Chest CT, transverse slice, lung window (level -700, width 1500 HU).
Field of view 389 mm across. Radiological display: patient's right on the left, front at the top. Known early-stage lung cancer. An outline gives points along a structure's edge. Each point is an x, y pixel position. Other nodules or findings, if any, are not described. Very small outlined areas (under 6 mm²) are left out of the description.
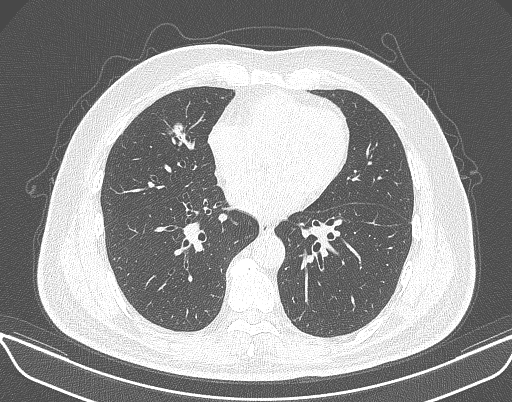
On this image: Nodule within the right lung, with aerated lung around it, anteriorly, about 21 by 18 mm in this plane. Its outline runs through 178,121 181,122 182,126 185,127 189,131 187,134 189,138 186,144 184,145 182,144 175,147 173,146 172,141 168,136 169,133 167,128 172,125 174,126 176,122.
Summary: In keeping with the known early-stage lung cancer.